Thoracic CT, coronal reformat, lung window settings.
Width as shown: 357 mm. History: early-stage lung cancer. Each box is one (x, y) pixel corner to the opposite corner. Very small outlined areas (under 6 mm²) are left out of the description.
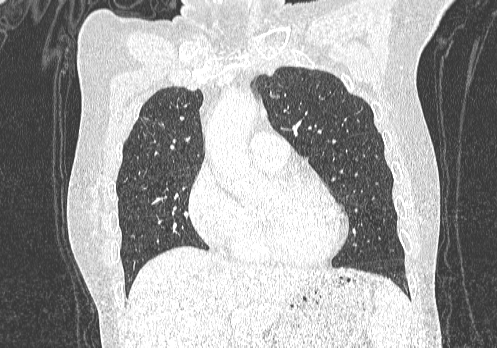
A lesion is seen within the mid right lung, with aerated lung around it; it measures about 6 by 5 mm here. Only the margin of the tumor lies in this plane. Position: (144, 115) to (149, 121).